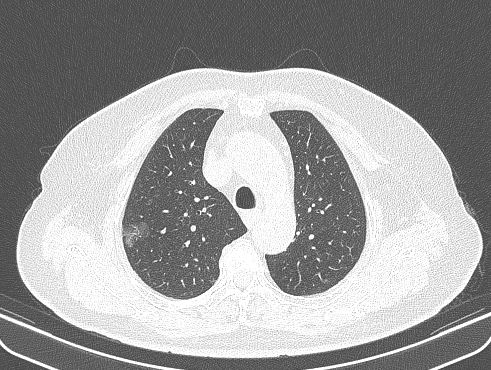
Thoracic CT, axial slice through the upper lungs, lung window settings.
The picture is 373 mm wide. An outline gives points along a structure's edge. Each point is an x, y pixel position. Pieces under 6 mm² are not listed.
Findings: This slice shows a pure ground-glass nodule within the upper right lung, about 24 by 20 mm. Its edge follows 141,221 147,225 147,228 150,231 149,233 150,236 148,238 146,237 144,239 137,240 131,248 128,248 125,239 127,226 129,224 137,224.
IMPRESSION: Suspicious for primary lung cancer.